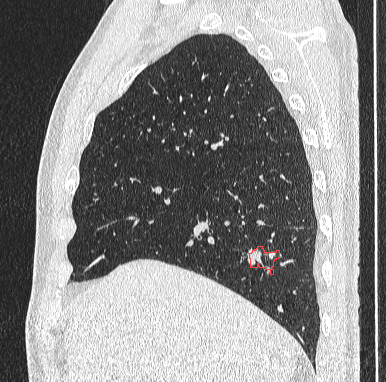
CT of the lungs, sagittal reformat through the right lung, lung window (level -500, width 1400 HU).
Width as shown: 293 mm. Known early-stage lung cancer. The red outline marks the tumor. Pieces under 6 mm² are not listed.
- Findings: A lesion is seen within the lower right lung, with aerated lung around it, posteriorly; it measures about 24 x 19 mm here. Only the margin of the tumor lies in this plane.